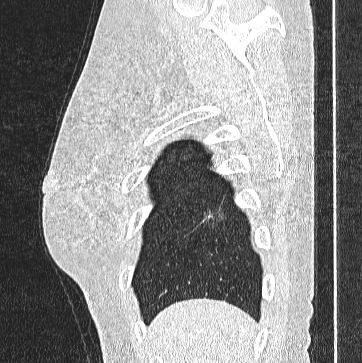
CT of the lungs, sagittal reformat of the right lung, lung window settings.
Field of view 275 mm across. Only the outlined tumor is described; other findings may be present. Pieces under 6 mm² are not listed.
A nodule is seen in the lower right lung, surrounded by aerated lung; it measures about 19 by 18 mm here. Suspicious for primary lung cancer.